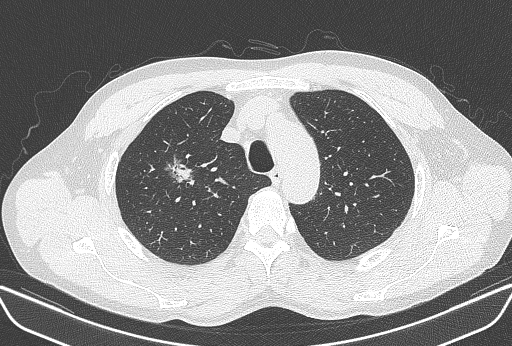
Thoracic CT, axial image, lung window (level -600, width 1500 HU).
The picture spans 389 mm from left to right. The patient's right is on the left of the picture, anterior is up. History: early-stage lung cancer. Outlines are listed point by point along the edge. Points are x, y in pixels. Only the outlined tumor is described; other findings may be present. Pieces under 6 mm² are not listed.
On this image: This slice shows a nodule within the upper right lung, with aerated lung around it, about 25 x 16 mm. Outline: (172, 161) (180, 161) (192, 169) (195, 172) (195, 180) (193, 182) (185, 181) (178, 182) (174, 178) (172, 178) (170, 176) (170, 173) (166, 170) (166, 167) (170, 165).
IMPRESSION: This is the known early-stage lung cancer.